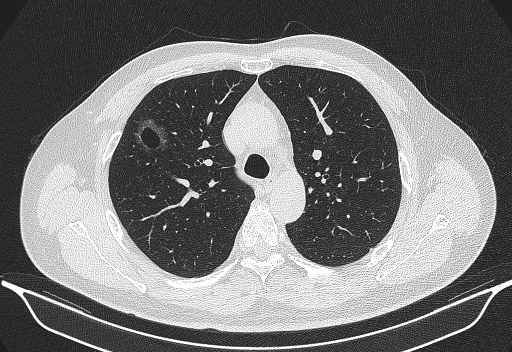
Chest CT, transverse slice, lung window settings.
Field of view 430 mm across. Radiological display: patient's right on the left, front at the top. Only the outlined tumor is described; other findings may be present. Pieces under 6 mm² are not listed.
On this image: This slice shows a mass in the upper right lung, surrounded by aerated lung, about 34 by 26 mm.
Impression: Primary lung cancer should be considered.